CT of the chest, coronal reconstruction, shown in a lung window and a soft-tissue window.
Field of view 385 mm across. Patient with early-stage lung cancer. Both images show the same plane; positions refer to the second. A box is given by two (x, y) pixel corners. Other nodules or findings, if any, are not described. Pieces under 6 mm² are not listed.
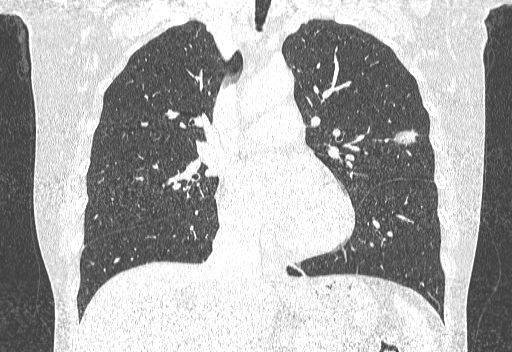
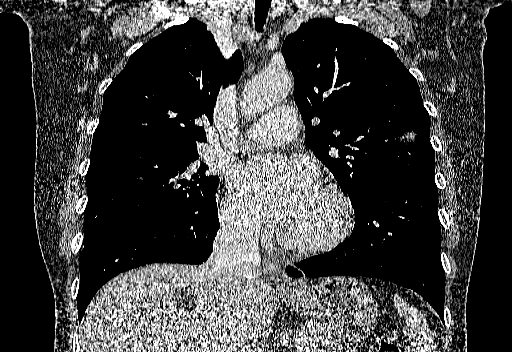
{"findings": "Solid nodule in the mid left lung, surrounded by aerated lung, about 2.0 x 1.5 cm in this plane.", "position": "Its bounding box is (392, 128)-(416, 147).", "impression": "This is the known early-stage lung cancer."}